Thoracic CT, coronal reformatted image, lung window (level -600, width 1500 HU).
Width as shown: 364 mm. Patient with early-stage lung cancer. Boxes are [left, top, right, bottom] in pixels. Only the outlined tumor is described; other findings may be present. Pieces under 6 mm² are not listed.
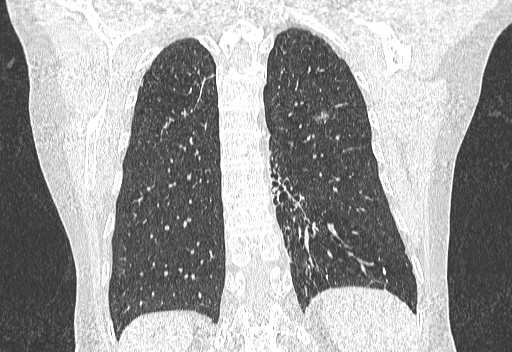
- Findings: This plane shows a nodule in the left lung, surrounded by aerated lung, about 14 by 11 mm.
- Position: It lies within [313, 107, 328, 124].
- Impression: In keeping with the known early-stage lung cancer.